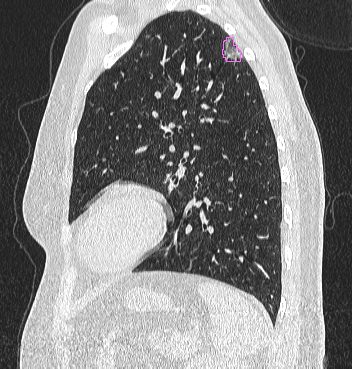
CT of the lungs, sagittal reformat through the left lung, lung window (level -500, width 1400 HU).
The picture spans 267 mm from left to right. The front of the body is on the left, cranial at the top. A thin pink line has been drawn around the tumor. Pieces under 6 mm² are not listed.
- Findings: This plane shows a nodule in the upper left lung, posteriorly, about 20 by 13 mm.
- Impression: Primary lung cancer should be considered.